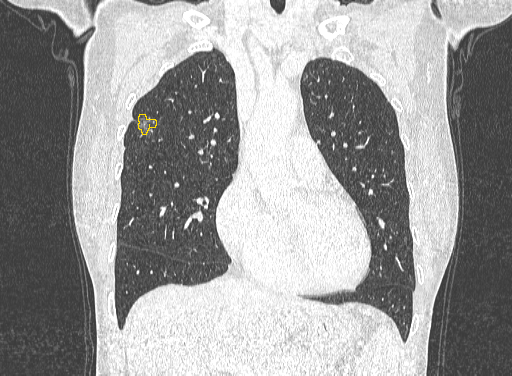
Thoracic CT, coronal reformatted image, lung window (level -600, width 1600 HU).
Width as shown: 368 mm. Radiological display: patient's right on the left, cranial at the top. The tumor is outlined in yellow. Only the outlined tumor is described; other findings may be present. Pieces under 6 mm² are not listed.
Description: A nodule is seen in the right lung, surrounded by aerated lung; it measures about 14 by 13 mm here. This plane passes near the tumor's edge.